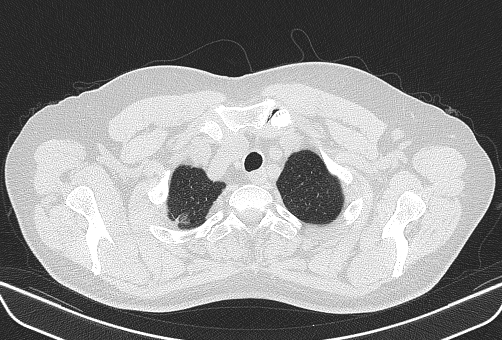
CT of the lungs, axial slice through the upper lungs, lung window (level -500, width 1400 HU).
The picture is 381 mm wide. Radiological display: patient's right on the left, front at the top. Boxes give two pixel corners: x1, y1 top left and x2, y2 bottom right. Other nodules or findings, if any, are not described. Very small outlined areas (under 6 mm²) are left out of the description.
This slice shows a nodule within the upper right lung, about 14 by 11 mm. This slice lies near the upper end of the tumor. Location on the image: x1=171 y1=213 x2=188 y2=226.